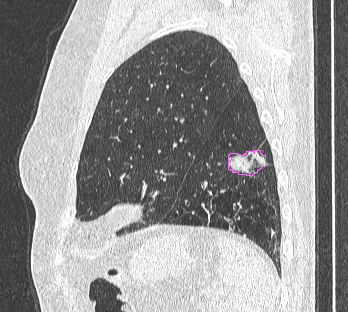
CT of the chest, sagittal reconstruction of the left lung, lung window (level -600, width 1500 HU).
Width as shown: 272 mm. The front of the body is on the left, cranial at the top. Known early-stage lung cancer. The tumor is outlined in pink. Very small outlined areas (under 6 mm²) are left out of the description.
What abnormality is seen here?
Lesion within the left lung, with aerated lung around it, toward the back, about 3.0 x 2.1 cm in this plane. In keeping with the known early-stage lung cancer.